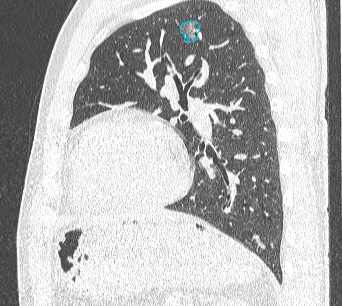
Chest CT, sagittal reformatted image through the left lung, lung window settings.
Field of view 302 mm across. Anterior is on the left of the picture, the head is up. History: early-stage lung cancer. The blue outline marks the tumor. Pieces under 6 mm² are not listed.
FINDINGS: This plane shows a nodule within the upper left lung, with aerated lung around it, about 19 by 18 mm.
Impression: In keeping with the known early-stage lung cancer.